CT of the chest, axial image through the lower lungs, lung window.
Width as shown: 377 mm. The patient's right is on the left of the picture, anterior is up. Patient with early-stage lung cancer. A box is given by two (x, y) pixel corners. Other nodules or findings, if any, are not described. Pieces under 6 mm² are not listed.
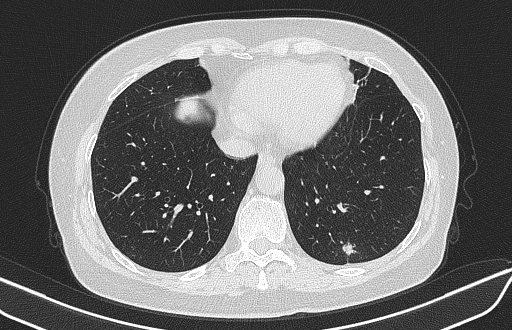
FINDINGS: A solid nodule is seen within the lower left lung, with aerated lung around it, posteriorly; it measures about 1.1 x 1.0 cm here. It lies within (342, 242)-(354, 254).
IMPRESSION: This is the known early-stage lung cancer.